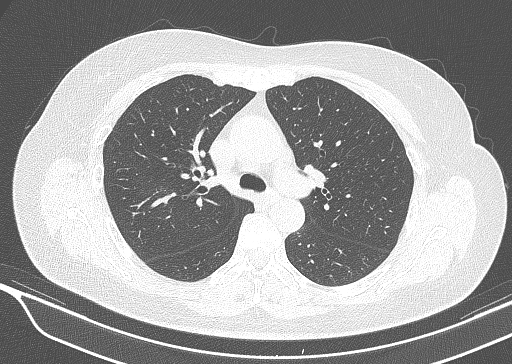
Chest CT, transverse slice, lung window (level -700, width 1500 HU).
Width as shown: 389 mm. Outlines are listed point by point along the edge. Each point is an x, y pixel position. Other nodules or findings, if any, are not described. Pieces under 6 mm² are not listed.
Findings: This slice shows a nodule within the right lung, about 12 x 10 mm. This slice lies near the upper end of the tumor. Its outline runs through (154, 188) (156, 189) (159, 188) (161, 190) (159, 193) (161, 197) (159, 199) (157, 198) (150, 199) (148, 197) (149, 194) (148, 192).